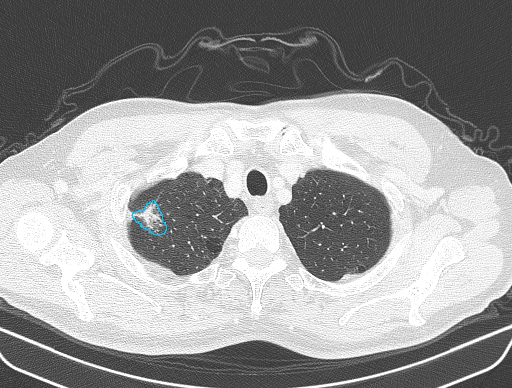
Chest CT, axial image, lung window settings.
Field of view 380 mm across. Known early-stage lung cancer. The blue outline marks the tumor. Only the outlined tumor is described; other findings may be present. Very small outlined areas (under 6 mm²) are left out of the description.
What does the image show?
This slice shows a lesion within the upper right lung, with aerated lung around it, about 27 by 21 mm. This is the known early-stage lung cancer.